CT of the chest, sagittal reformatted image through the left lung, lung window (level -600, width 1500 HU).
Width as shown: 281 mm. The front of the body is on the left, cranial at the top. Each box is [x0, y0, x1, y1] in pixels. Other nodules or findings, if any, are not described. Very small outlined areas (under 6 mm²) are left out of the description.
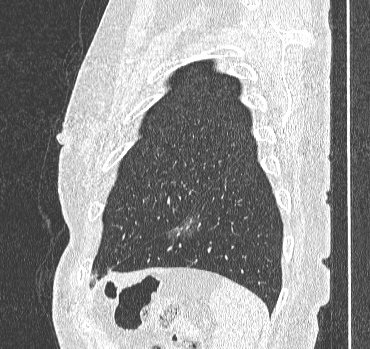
Findings: Nodule within the lower left lung, with aerated lung around it, about 31 x 18 mm in this plane. Its bounding box is [166, 213, 203, 241].
IMPRESSION: Concerning for primary lung cancer.